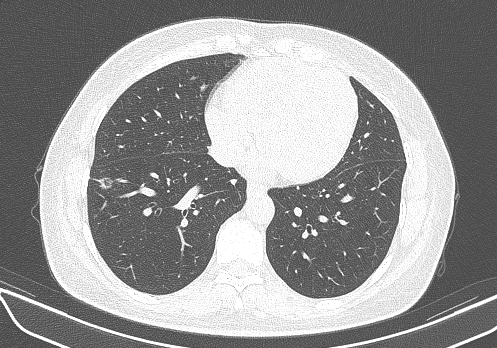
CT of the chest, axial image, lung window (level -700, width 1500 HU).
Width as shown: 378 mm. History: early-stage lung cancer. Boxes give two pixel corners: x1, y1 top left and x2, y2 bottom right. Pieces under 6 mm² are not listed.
- Findings: There is a nodule in the lower right lung, surrounded by aerated lung, measuring about 12 x 11 mm on this slice.
- Position: It lies within x1=98 y1=177 x2=113 y2=190.
- Impression: In keeping with the known early-stage lung cancer.